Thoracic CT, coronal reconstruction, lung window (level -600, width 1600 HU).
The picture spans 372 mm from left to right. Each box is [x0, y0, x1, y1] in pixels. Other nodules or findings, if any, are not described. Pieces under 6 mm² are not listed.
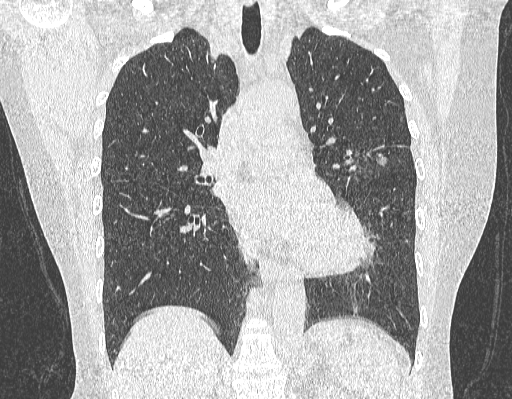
On this image: This plane shows a lesion in the mid left lung, surrounded by aerated lung, about 1.5 x 1.4 cm. Only the margin of the tumor lies in this plane. Position: [371, 151, 388, 166].